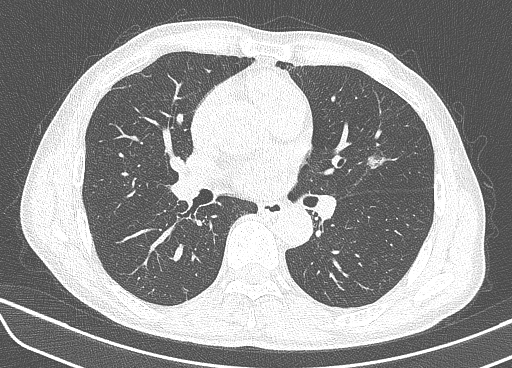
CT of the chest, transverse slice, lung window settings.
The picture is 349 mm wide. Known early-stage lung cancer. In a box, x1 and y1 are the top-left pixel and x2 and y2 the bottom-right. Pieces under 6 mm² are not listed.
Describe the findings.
Nodule within the mid left lung, with aerated lung around it, about 1.4 x 1.0 cm in this plane. In keeping with the known early-stage lung cancer.
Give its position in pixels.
Location on the image: x1=366 y1=156 x2=384 y2=168.